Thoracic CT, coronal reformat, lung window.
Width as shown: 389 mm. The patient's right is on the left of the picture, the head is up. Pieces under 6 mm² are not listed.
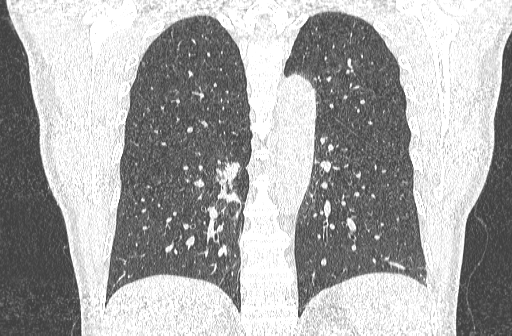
Description: This plane shows a nodule within the right lung, about 3.5 x 2.1 cm.
Conclusion: Primary lung cancer should be considered.